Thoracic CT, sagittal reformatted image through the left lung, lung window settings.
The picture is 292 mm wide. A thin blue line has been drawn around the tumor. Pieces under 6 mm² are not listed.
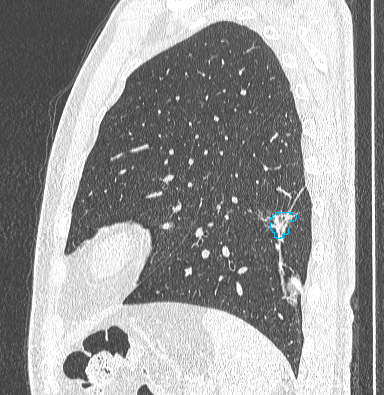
Findings: This plane shows a nodule within the left lung, with aerated lung around it, posteriorly, about 2.2 x 1.7 cm.
Conclusion: Primary lung cancer should be considered.